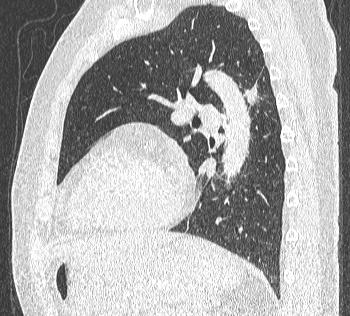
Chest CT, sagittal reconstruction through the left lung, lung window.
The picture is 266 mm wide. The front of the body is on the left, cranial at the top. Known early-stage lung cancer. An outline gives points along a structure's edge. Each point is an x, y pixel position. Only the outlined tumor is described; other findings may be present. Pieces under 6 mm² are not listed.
- Findings: There is a nodule in the left lung, toward the back, measuring about 16 x 13 mm on this plane.
- Position: Its edge follows (251, 86) (256, 86) (256, 92) (259, 95) (258, 100) (254, 104) (248, 104) (248, 101) (246, 100) (244, 96) (244, 91) (248, 90).
- Impression: This is the known early-stage lung cancer.